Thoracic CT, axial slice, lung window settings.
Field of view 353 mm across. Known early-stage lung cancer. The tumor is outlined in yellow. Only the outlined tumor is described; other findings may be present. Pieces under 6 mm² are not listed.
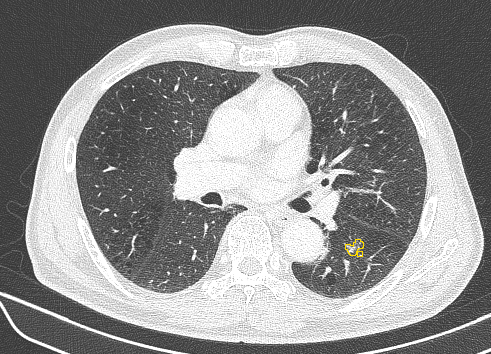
Two separate areas of tumor are outlined on this slice. The tumor lies within the mid left lung, with aerated lung around it, posteriorly. Part 1 measures about 13 x 10 mm. Part 2 measures about 4 x 4 mm. This is the known early-stage lung cancer.